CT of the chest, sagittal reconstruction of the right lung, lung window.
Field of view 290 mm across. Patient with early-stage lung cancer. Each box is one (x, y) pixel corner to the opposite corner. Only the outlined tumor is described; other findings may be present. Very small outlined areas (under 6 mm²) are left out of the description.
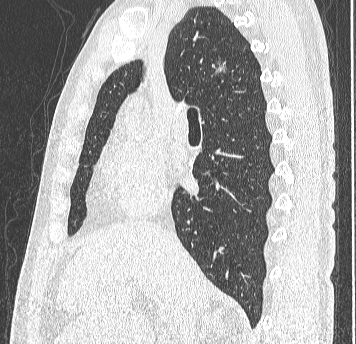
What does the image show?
A nodule is seen within the upper right lung, with aerated lung around it; it measures about 1.3 x 1.3 cm here. This is the known early-stage lung cancer.
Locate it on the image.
Location on the image: (214, 61) to (228, 74).